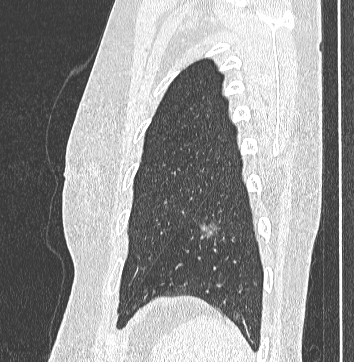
Chest CT, sagittal reformatted image of the left lung, lung window.
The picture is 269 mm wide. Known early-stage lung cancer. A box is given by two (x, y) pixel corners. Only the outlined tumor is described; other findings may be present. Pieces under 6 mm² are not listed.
{"findings": "This plane shows a nodule within the lower left lung, with aerated lung around it, about 13 x 12 mm.", "position": "Its bounding box is (202, 226)-(215, 237).", "impression": "In keeping with the known early-stage lung cancer."}